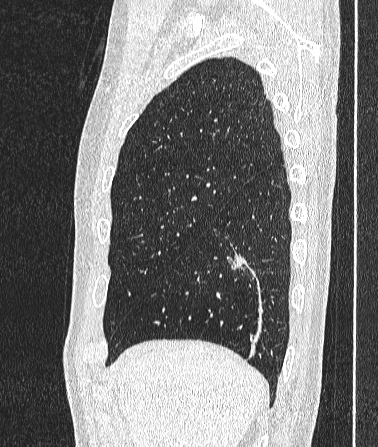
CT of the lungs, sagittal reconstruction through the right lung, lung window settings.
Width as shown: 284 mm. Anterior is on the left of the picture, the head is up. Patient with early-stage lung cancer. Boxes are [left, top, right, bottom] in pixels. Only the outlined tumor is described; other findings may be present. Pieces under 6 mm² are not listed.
On this image: This plane shows a nodule within the lower right lung, with aerated lung around it, toward the back, about 15 x 13 mm. It lies within [229, 255, 245, 272].
Impression: In keeping with the known early-stage lung cancer.